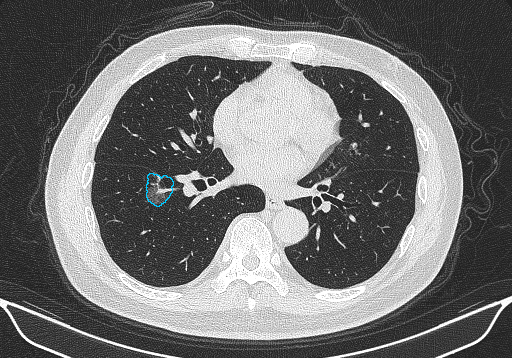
Thoracic CT, transverse slice, lung window settings.
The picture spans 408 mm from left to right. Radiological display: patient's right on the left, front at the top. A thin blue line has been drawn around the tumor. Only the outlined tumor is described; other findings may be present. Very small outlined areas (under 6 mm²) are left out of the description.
A nodule is seen within the right lung, with aerated lung around it; it measures about 26 x 23 mm here. Concerning for primary lung cancer.